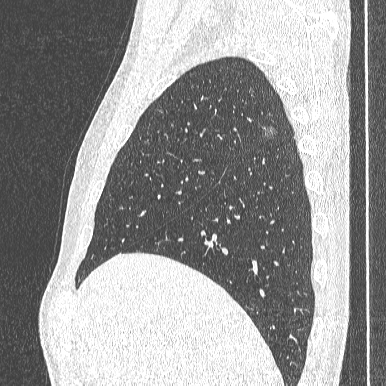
Thoracic CT, sagittal reformat of the right lung, lung window.
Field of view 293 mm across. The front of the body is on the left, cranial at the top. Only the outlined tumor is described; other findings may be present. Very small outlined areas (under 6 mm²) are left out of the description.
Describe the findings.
There is a nodule within the right lung, with aerated lung around it, toward the back, measuring about 15 by 13 mm on this plane. Suspicious for primary lung cancer.